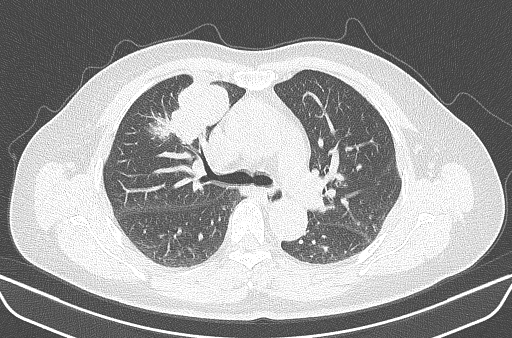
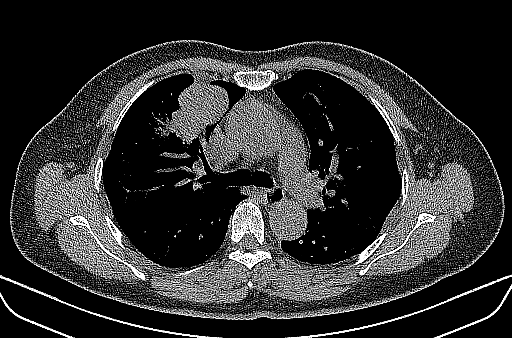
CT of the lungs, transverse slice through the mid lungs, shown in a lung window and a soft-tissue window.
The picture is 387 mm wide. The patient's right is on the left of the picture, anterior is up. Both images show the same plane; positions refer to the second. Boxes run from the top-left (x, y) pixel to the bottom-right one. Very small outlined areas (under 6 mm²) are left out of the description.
FINDINGS: Solid mass in the mid right lung, anteriorly, about 54 by 39 mm in this plane. It has a median density of about 30 HU. Position: (169, 79) to (229, 143).
Summary: Primary lung cancer should be considered.